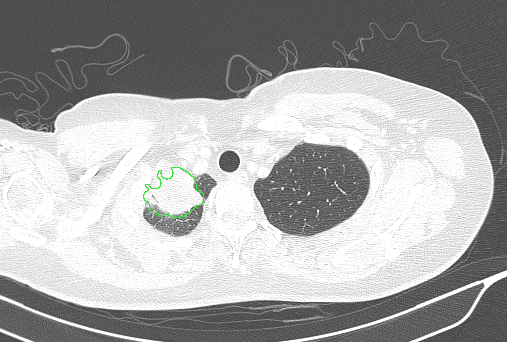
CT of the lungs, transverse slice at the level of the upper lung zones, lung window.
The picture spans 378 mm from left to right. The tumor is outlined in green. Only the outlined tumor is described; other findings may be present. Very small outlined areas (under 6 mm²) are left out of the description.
On this image: A solid mass is seen within the upper right lung; it measures about 44 x 37 mm here.
Conclusion: Suspicious for primary lung cancer.